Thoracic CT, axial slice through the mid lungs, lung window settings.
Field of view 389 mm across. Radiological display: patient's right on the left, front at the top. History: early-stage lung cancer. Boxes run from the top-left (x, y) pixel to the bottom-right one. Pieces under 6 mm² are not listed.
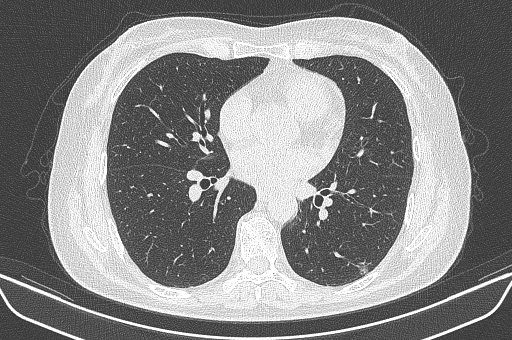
Findings: This slice shows a ground-glass nodule within the mid left lung, toward the back, about 1.4 x 1.2 cm. Position: (356, 262) to (372, 276).
IMPRESSION: In keeping with the known early-stage lung cancer.